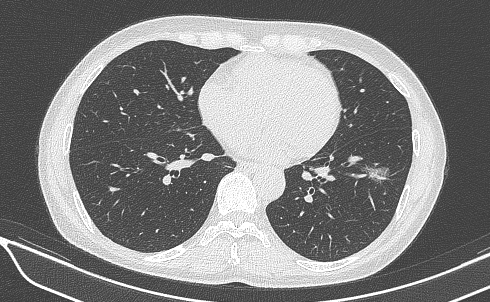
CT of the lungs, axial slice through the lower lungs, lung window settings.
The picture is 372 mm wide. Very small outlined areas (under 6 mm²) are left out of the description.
FINDINGS: There is a nodule within the lower left lung, with aerated lung around it, measuring about 2.0 x 1.6 cm on this slice.
IMPRESSION: Primary lung cancer should be considered.